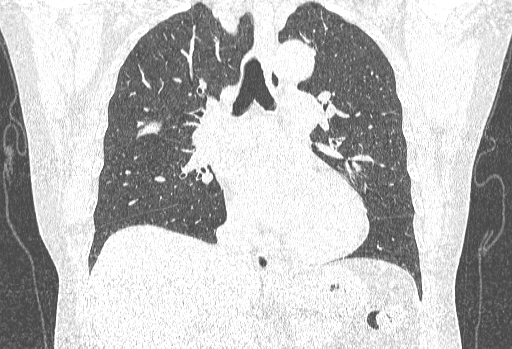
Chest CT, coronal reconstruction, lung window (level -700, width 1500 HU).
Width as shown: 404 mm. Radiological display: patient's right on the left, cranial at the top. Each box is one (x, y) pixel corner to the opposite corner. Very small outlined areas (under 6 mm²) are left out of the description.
This plane shows a nodule in the mid right lung, surrounded by aerated lung, about 2.3 x 1.6 cm. Position: (137, 119) to (161, 138). Concerning for primary lung cancer.